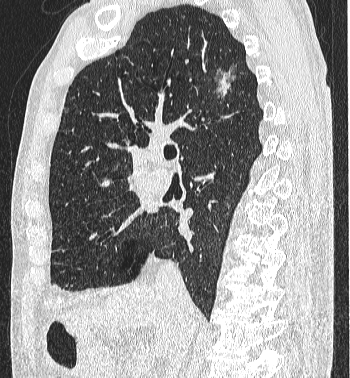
CT of the chest, sagittal reformatted image of the right lung, lung window.
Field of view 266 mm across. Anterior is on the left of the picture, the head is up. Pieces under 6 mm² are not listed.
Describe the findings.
A nodule is seen in the upper right lung, surrounded by aerated lung, toward the back; it measures about 2.3 x 1.6 cm here. Concerning for primary lung cancer.